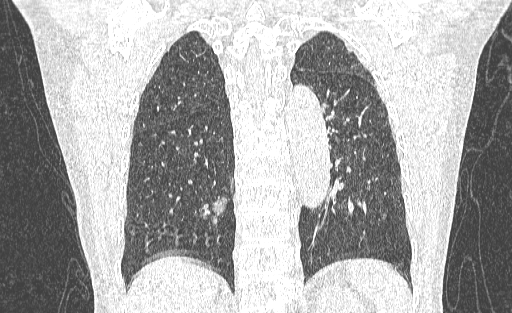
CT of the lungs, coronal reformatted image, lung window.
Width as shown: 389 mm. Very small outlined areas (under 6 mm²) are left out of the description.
FINDINGS: A solid nodule is seen in the lower right lung; it measures about 2.1 x 1.2 cm here. Only the margin of the tumor lies in this plane.